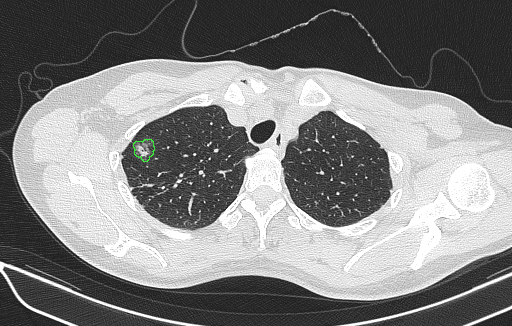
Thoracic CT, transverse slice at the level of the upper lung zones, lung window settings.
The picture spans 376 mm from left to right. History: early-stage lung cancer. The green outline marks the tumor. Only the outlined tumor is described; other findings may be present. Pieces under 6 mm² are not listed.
There is a nodule in the upper right lung, surrounded by aerated lung, measuring about 16 by 15 mm on this slice. In keeping with the known early-stage lung cancer.